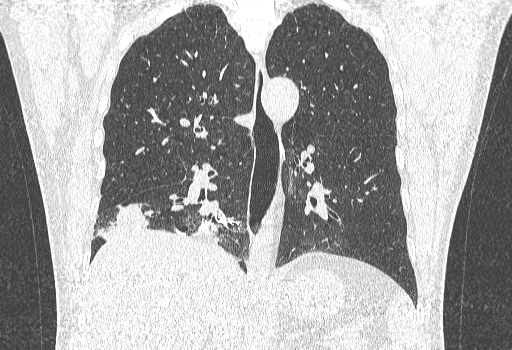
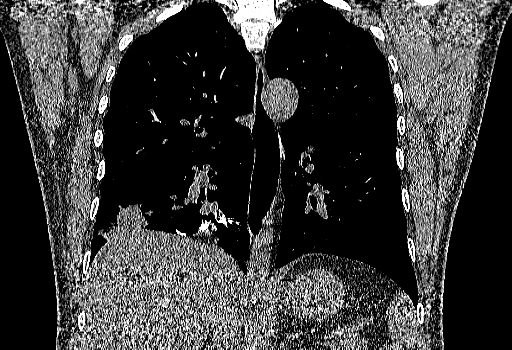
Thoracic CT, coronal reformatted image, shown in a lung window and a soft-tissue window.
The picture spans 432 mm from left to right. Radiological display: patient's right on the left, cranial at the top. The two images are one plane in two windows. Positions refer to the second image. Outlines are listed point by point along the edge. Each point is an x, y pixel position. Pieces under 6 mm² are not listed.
On this image: There is a solid mass in the lower right lung, measuring about 32 x 26 mm on this plane. It has a median density of about 15 HU. Its outline runs through 131,204 134,206 140,206 141,209 146,212 144,216 146,224 143,228 134,228 133,230 128,230 125,231 123,234 118,235 115,232 115,215 119,210 123,208 123,205 127,205 129,207.
IMPRESSION: Suspicious for primary lung cancer.